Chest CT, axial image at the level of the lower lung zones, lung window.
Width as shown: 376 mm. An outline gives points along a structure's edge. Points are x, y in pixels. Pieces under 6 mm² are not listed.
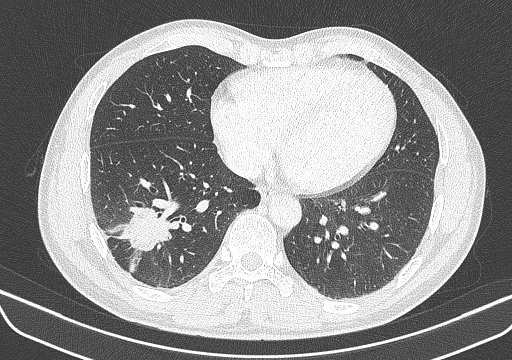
{"findings": "There is a mass within the lower right lung, posteriorly, measuring about 36 x 32 mm on this slice.", "position": "152,207 160,216 161,221 163,219 170,221 168,232 162,239 157,239 150,248 135,247 131,244 131,239 125,236 125,230 130,227 131,211 133,209 136,211 151,209.", "impression": "Primary lung cancer should be considered."}